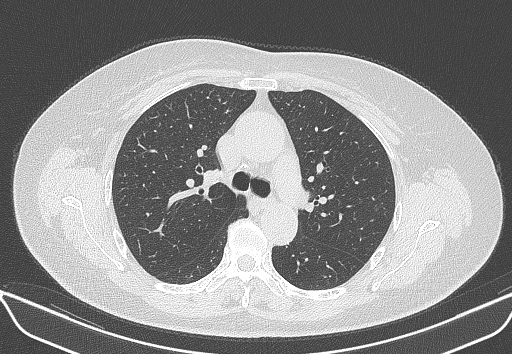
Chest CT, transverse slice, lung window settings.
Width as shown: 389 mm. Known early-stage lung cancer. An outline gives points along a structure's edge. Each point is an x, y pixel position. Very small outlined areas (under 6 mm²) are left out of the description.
This slice shows a nodule in the left lung, surrounded by aerated lung, about 13 x 9 mm. Its outline runs through (374, 202) (384, 203) (387, 209) (382, 214) (377, 212) (372, 205). This is the known early-stage lung cancer.